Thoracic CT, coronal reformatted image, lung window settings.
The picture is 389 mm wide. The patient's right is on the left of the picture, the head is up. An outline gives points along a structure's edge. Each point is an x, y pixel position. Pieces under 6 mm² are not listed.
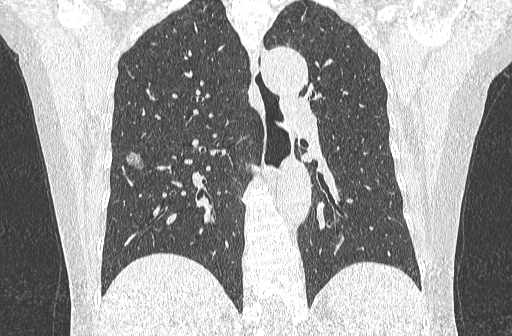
- Findings: There is a nodule in the mid right lung, surrounded by aerated lung, measuring about 18 by 13 mm on this plane.
- Position: Its edge follows 129,153 141,154 141,158 144,166 143,170 137,170 133,166 130,166 128,164 126,161 126,158.
- Impression: Concerning for primary lung cancer.